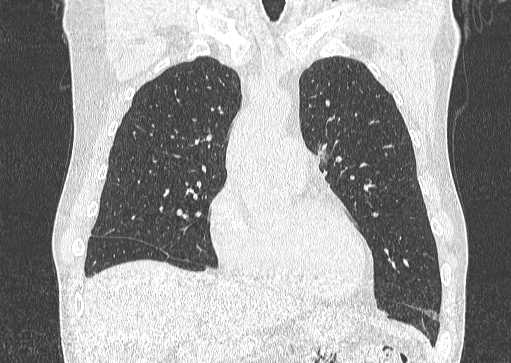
Chest CT, coronal reformat, lung window (level -600, width 1500 HU).
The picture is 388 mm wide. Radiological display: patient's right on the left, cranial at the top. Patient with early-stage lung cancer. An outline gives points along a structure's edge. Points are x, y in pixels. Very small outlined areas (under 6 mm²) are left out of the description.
Description: Nodule within the mid left lung, about 18 x 12 mm in this plane. Its edge follows 318,143 322,143 325,148 329,150 331,155 330,160 325,160 322,166 318,165 318,157 316,148.
Impression: In keeping with the known early-stage lung cancer.